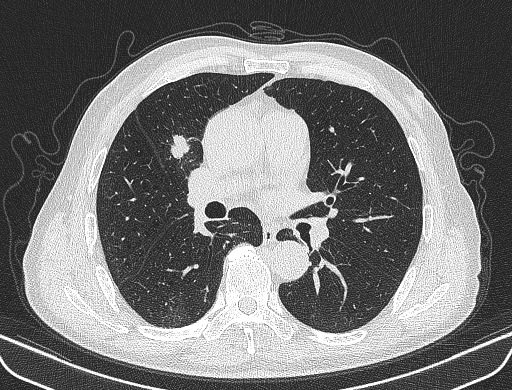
Thoracic CT, transverse slice through the mid lungs, lung window (level -500, width 1400 HU).
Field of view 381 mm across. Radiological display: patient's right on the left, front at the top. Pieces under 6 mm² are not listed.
Findings: Lesion within the mid right lung, with aerated lung around it, anteriorly, about 25 by 18 mm in this plane. The tumor is larger on the slices above.